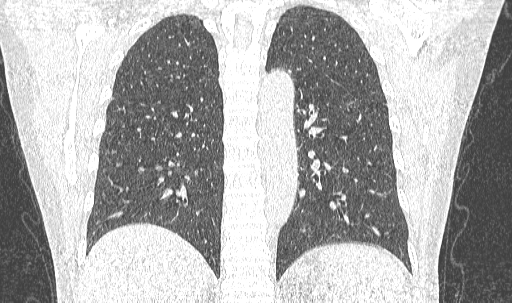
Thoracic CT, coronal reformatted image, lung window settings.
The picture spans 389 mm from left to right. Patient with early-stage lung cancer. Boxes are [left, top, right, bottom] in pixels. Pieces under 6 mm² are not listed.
This plane shows a nodule in the mid left lung, surrounded by aerated lung, about 6 by 5 mm. Only the margin of the tumor lies in this plane. Position: [349, 103, 354, 110].